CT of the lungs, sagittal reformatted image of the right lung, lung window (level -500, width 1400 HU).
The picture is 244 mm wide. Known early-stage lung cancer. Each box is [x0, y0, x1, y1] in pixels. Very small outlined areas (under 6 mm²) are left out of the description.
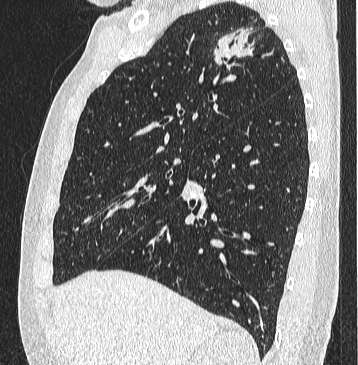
On this image: There is a solid nodule within the upper right lung, with aerated lung around it, measuring about 34 x 24 mm on this plane. Its bounding box is [214, 26, 255, 65].
IMPRESSION: This is the known early-stage lung cancer.